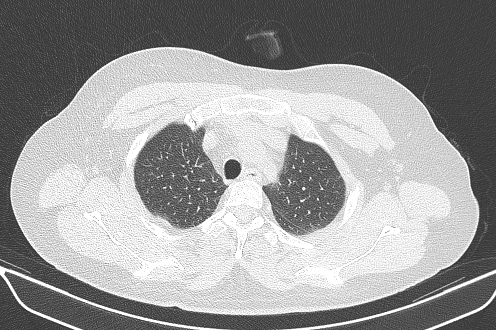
CT of the chest, 7 axial slices from top to bottom, lung window.
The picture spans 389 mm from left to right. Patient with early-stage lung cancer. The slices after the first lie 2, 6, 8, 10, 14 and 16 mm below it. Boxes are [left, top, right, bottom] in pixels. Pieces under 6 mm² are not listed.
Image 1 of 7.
Nodule in the upper left lung, about 7 x 6 mm in this plane. This slice lies near the upper end of the tumor. Position: [334, 173, 341, 180].
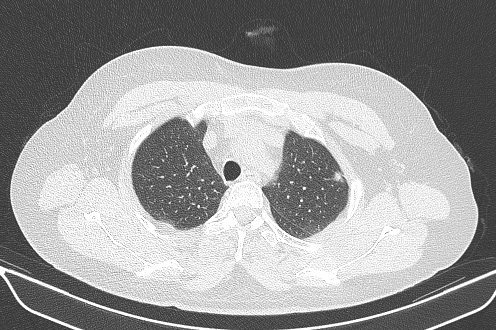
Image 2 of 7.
At this level it is about 12 by 9 mm. This slice lies near the upper end of the tumor. Its bounding box is [331, 172, 345, 183].
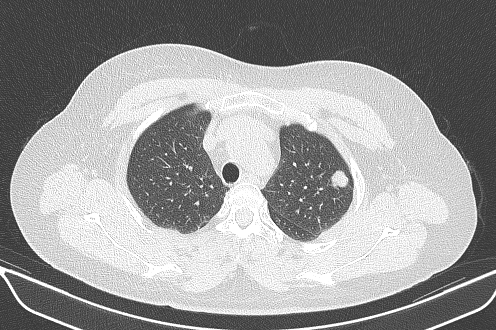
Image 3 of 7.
There is a solid nodule within the upper left lung, with aerated lung around it, measuring about 16 by 16 mm on this slice. Its bounding box is [330, 169, 349, 188].
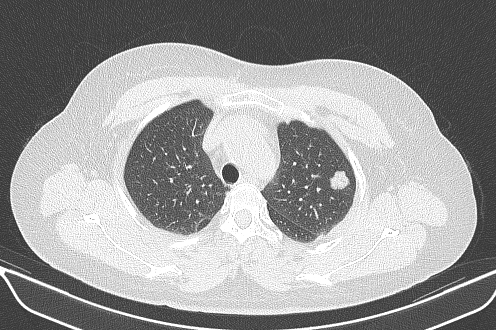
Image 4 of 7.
At this level it is about 18 by 16 mm. Location on the image: [329, 170, 350, 191].
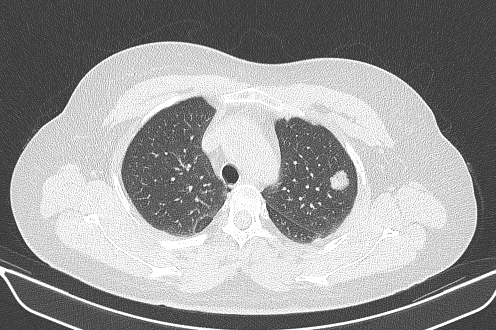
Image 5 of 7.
At this level it is about 1.8 x 1.6 cm. Location on the image: [329, 170, 349, 190].
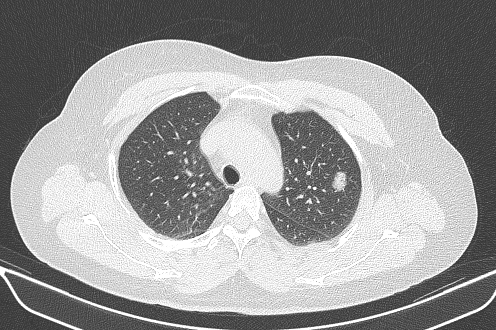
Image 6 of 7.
It measures about 1.7 x 1.2 cm on this slice. Location on the image: [332, 171, 346, 191].
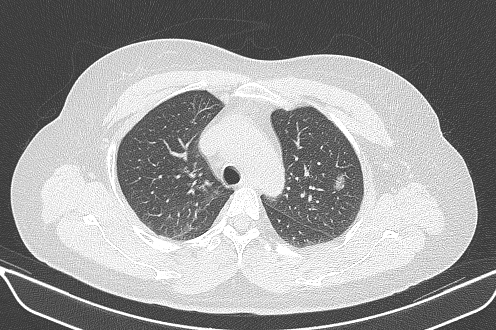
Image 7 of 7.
The nodule measures about 13 x 10 mm here. Its bounding box is [334, 175, 345, 190].
Impression: Solid nodule measuring 18 x 16 mm on its widest slice and 19 mm from top to bottom, volume about 2.4 mL. In keeping with the known early-stage lung cancer.